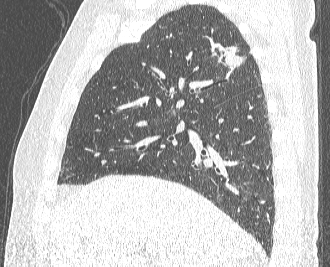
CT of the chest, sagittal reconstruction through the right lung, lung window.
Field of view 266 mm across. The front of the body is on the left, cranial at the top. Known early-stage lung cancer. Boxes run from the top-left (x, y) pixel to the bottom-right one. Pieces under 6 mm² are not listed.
Solid lesion within the upper right lung, with aerated lung around it, toward the back, about 24 x 20 mm in this plane. Position: (219, 45) to (245, 71). This is the known early-stage lung cancer.